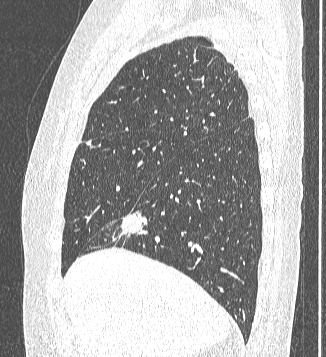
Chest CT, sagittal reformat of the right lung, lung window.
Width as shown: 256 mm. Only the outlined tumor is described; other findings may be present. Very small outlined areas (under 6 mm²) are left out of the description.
Description: This plane shows a solid nodule within the lower right lung, with aerated lung around it, about 29 x 19 mm.
Conclusion: Concerning for primary lung cancer.